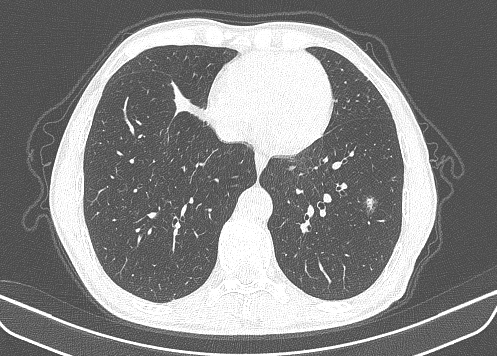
Thoracic CT, transverse slice through the lower lungs, lung window (level -700, width 1500 HU).
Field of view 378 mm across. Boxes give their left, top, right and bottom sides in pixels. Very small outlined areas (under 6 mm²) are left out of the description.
Findings: A nodule is seen within the lower left lung, with aerated lung around it; it measures about 14 by 12 mm here. Its bounding box is left=362, top=196, right=377, bottom=214.
IMPRESSION: Suspicious for primary lung cancer.